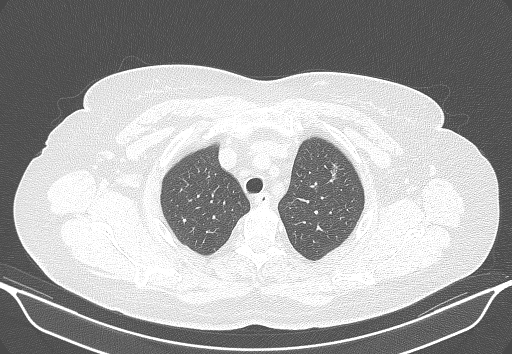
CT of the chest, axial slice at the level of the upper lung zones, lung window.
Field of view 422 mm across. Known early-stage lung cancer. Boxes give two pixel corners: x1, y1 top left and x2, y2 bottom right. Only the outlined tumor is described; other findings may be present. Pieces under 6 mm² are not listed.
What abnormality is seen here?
There is a nodule within the upper left lung, with aerated lung around it, anteriorly, measuring about 13 by 9 mm on this slice. This is the known early-stage lung cancer.
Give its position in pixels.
Location on the image: x1=331 y1=165 x2=339 y2=178.